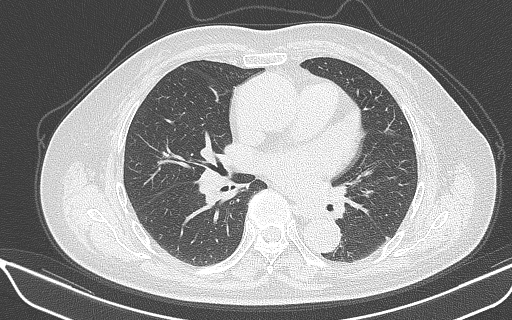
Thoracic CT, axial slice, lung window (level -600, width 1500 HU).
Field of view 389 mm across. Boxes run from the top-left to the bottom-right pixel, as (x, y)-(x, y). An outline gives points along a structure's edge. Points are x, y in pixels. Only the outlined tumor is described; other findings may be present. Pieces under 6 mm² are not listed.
- Findings: The outlined tumor is cut in two separate parts on this slice. The tumor lies in the mid right lung, surrounded by aerated lung. Part 1 measures about 8 by 5 mm. Part 2 measures about 14 x 3 mm. This slice lies near the upper end of the tumor.
- Position: Part 1. Its bounding box is (176, 159)-(185, 164). Part 2. Its edge follows (164, 153) (172, 153) (176, 156) (180, 156) (171, 156) (169, 154) (163, 154).